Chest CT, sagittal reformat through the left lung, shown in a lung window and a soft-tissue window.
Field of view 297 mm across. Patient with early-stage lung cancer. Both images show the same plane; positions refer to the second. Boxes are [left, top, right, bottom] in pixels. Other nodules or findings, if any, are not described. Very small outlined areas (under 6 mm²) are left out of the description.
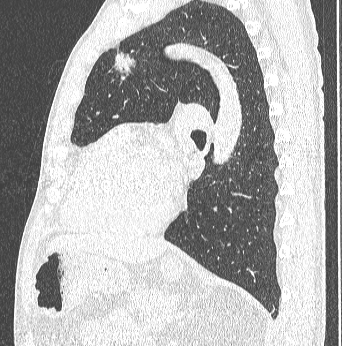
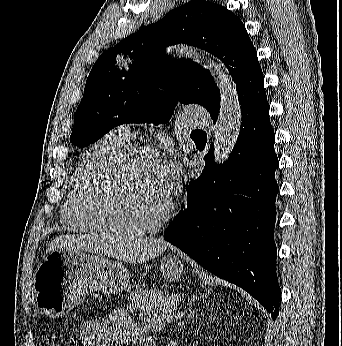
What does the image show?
This plane shows a nodule in the upper left lung, surrounded by aerated lung, toward the front, about 22 by 19 mm. In keeping with the known early-stage lung cancer.
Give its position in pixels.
It lies within [114, 52, 135, 74].